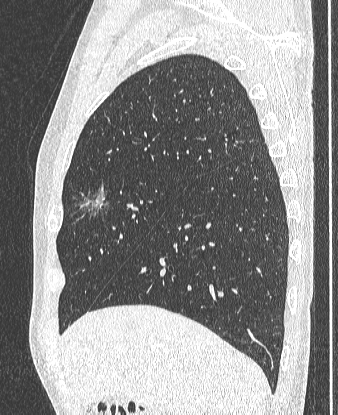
CT of the chest, sagittal reformat through the right lung, lung window settings.
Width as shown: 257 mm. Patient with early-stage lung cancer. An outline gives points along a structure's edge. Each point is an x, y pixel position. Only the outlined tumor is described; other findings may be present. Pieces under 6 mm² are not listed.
Nodule in the mid right lung, surrounded by aerated lung, anteriorly, about 2.5 x 2.4 cm in this plane. Its outline runs through 95,190 106,190 109,200 109,206 107,210 105,210 102,214 99,212 98,215 87,215 87,209 83,208 82,206 82,193 86,193 88,191 91,191 93,193. In keeping with the known early-stage lung cancer.